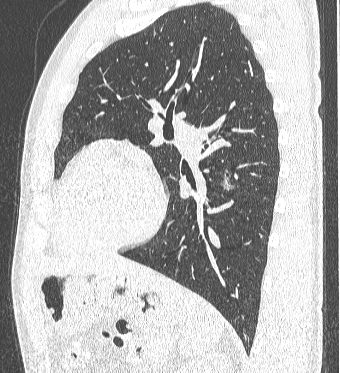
Chest CT, sagittal reformatted image of the left lung, lung window settings.
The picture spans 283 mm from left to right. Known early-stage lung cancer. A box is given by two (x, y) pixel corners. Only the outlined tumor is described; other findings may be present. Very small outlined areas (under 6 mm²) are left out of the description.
A nodule is seen within the mid left lung, with aerated lung around it, toward the back; it measures about 14 x 10 mm here. Location on the image: (220, 179)-(234, 191). This is the known early-stage lung cancer.